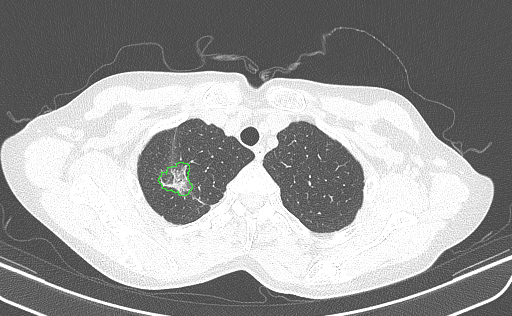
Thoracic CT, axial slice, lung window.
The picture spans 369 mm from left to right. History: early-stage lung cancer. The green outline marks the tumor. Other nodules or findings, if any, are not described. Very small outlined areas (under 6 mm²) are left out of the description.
Description: Lesion in the upper right lung, surrounded by aerated lung, about 24 by 23 mm in this plane.
Impression: This is the known early-stage lung cancer.